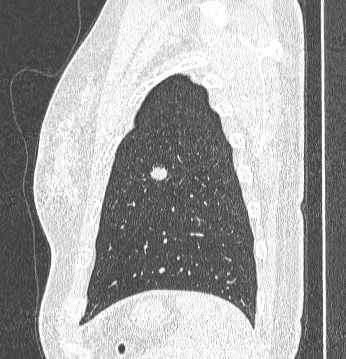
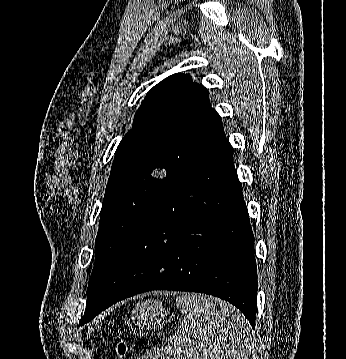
CT of the lungs, sagittal reformatted image through the left lung, shown in a lung window and a soft-tissue window.
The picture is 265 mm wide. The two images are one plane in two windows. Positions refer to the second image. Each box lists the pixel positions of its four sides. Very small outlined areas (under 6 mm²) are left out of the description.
FINDINGS: This plane shows a solid nodule within the mid left lung, with aerated lung around it, about 15 x 13 mm. Position: left=150, top=165, right=167, bottom=181.
Summary: Concerning for primary lung cancer.